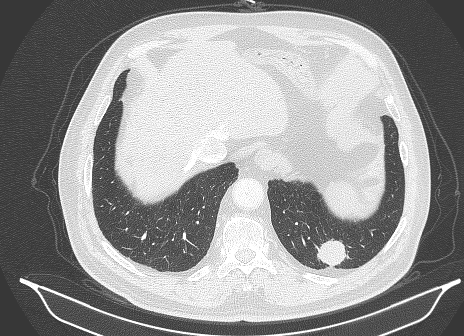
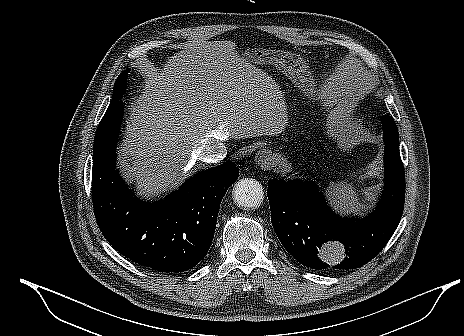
Chest CT, axial image at the level of the lower lung zones, lung window, then mediastinal window.
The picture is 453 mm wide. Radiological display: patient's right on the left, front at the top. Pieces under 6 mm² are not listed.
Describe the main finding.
There is a solid mass within the lower left lung, with aerated lung around it, toward the back, measuring about 34 x 29 mm on this slice. Suspicious for primary lung cancer.
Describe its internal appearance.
It has a median CT number of about 30 HU.